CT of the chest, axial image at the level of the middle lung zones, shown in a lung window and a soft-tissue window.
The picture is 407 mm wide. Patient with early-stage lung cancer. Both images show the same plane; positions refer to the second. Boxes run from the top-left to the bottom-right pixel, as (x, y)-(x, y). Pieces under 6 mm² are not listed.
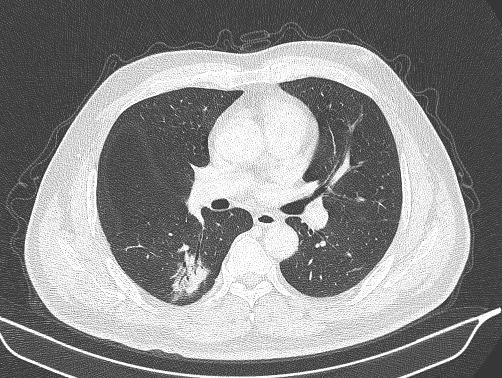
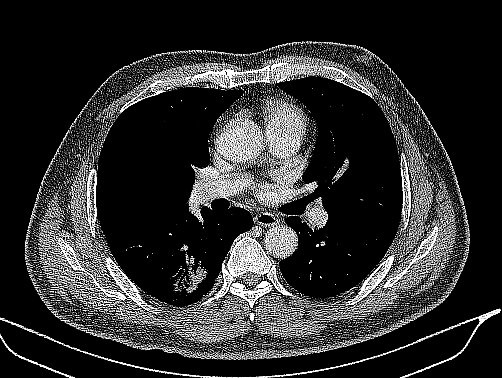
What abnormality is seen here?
A mass is seen within the mid right lung, posteriorly; it measures about 36 x 32 mm here. In keeping with the known early-stage lung cancer.
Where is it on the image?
Location on the image: (171, 253)-(208, 296).